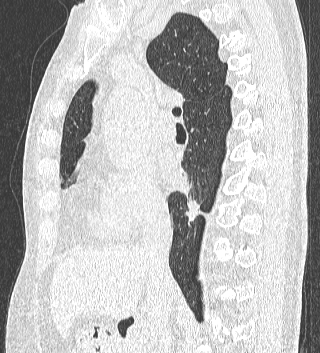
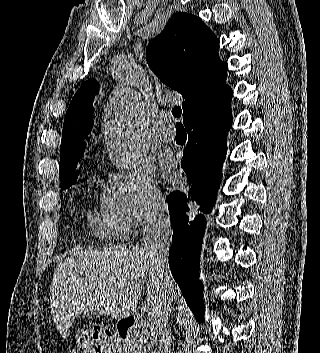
Chest CT, sagittal reformatted image of the right lung, lung window, then mediastinal window.
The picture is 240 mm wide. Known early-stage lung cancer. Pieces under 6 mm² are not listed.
Description: There is a nodule within the lower right lung, measuring about 1.7 x 1.1 cm on this plane.
Impression: This is the known early-stage lung cancer.